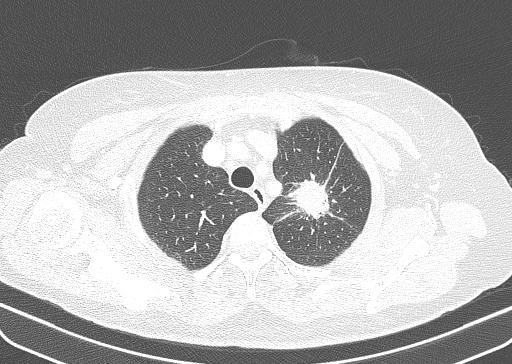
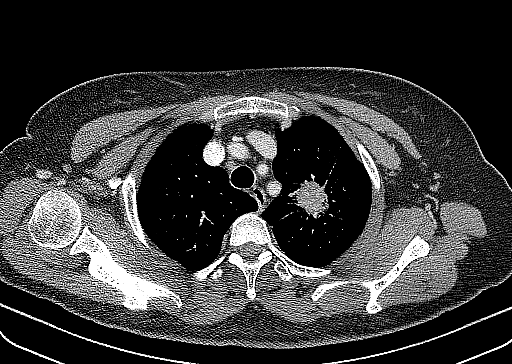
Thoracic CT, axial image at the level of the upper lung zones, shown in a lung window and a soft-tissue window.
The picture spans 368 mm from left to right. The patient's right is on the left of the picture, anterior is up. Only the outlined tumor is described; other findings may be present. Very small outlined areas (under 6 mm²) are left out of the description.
Solid mass within the upper left lung, about 34 by 29 mm in this plane. It has a median CT number of about 65 HU. Suspicious for primary lung cancer.